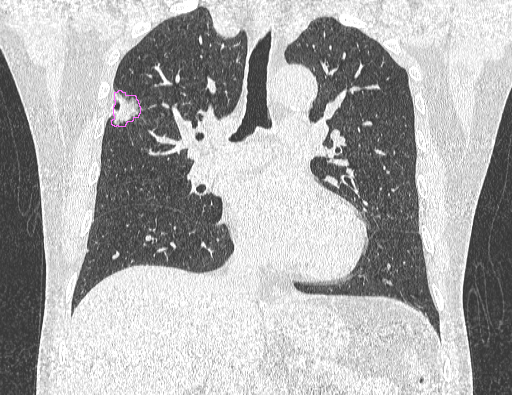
Chest CT, coronal reformatted image, lung window settings.
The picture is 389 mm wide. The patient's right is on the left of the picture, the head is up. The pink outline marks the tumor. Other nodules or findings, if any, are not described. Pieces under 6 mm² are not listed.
On this image: A lesion is seen within the right lung; it measures about 27 x 25 mm here.
Summary: Concerning for primary lung cancer.